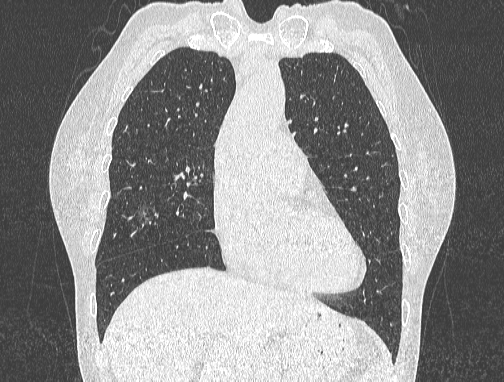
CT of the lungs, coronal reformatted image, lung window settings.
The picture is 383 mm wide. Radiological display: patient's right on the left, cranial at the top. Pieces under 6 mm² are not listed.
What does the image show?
There is a nodule in the right lung, surrounded by aerated lung, measuring about 1.8 x 1.4 cm on this plane. Primary lung cancer should be considered.